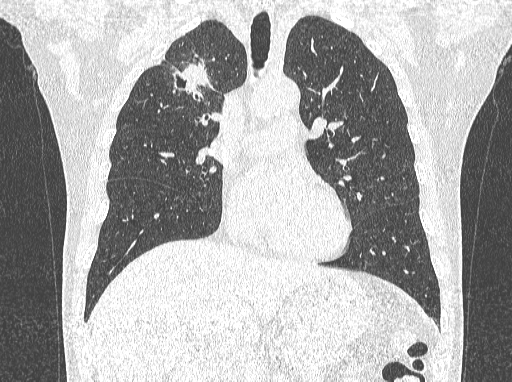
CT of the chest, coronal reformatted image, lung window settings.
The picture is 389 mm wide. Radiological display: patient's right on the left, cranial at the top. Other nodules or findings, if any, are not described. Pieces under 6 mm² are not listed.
There is a mass within the upper right lung, with aerated lung around it, measuring about 3.6 x 3.3 cm on this plane. Suspicious for primary lung cancer.